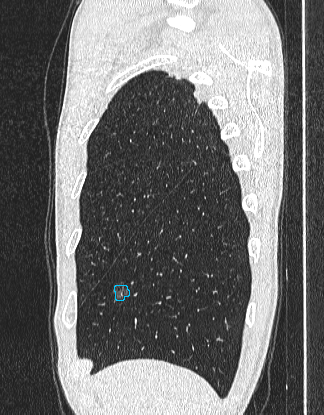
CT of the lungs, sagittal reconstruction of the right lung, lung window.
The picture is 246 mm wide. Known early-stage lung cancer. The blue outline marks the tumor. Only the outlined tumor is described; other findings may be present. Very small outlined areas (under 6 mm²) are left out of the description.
Nodule in the lower right lung, surrounded by aerated lung, about 1.2 x 1.2 cm in this plane. This is the known early-stage lung cancer.